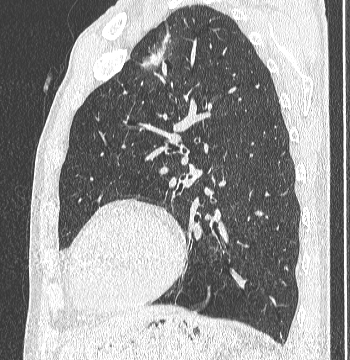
CT of the lungs, sagittal reformatted image of the left lung, lung window settings.
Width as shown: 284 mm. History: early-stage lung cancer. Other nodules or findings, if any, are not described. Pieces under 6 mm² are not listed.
There is a solid nodule in the upper left lung, surrounded by aerated lung, measuring about 3.1 x 1.8 cm on this plane. In keeping with the known early-stage lung cancer.